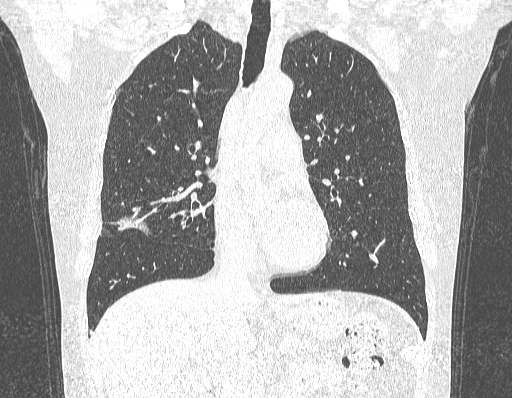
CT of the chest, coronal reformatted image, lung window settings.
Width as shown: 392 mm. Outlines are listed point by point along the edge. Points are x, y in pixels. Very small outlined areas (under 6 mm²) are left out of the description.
FINDINGS: Nodule in the lower right lung, surrounded by aerated lung, about 2.6 x 1.8 cm in this plane. Outline: (125, 214) (135, 214) (137, 218) (141, 218) (141, 220) (145, 222) (147, 233) (145, 234) (143, 231) (137, 228) (136, 229) (125, 228) (119, 231) (117, 219) (124, 217).
IMPRESSION: Concerning for primary lung cancer.